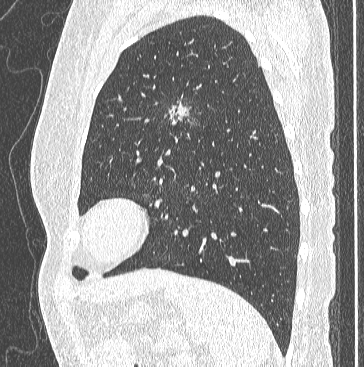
Chest CT, sagittal reformatted image through the left lung, lung window settings.
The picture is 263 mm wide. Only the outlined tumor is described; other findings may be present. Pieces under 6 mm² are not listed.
- Findings: Nodule in the left lung, surrounded by aerated lung, about 19 x 15 mm in this plane.
- Impression: Primary lung cancer should be considered.